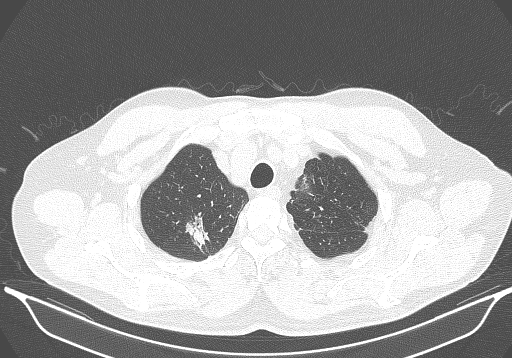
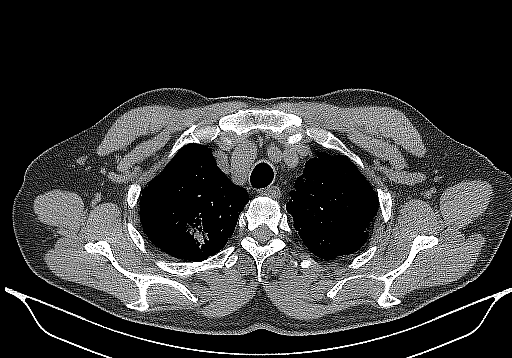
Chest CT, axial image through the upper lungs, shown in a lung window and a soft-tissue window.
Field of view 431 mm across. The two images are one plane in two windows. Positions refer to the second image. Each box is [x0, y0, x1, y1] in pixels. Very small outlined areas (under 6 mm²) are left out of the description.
A lesion is seen in the upper right lung, surrounded by aerated lung, posteriorly; it measures about 30 x 22 mm here. It lies within [183, 214, 209, 248]. Concerning for primary lung cancer.